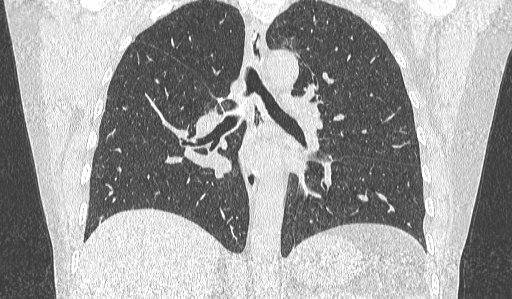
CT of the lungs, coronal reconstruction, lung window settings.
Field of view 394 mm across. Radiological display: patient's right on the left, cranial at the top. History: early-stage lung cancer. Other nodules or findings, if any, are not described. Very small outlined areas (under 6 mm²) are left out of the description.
On this image: There is a nodule within the upper left lung, measuring about 20 by 12 mm on this plane.
Impression: In keeping with the known early-stage lung cancer.